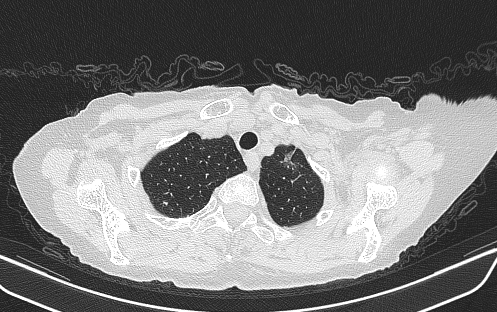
Thoracic CT, axial image, lung window (level -500, width 1400 HU).
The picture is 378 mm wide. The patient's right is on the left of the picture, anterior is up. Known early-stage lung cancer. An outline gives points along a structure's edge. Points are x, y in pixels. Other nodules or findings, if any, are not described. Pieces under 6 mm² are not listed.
There is a nodule within the upper left lung, with aerated lung around it, measuring about 1.8 x 1.2 cm on this slice. Outline: (291, 150) (293, 151) (292, 152) (293, 154) (291, 156) (292, 158) (291, 161) (294, 163) (297, 163) (298, 165) (296, 168) (296, 172) (290, 170) (289, 168) (287, 168) (286, 166) (282, 164) (282, 161) (285, 155). In keeping with the known early-stage lung cancer.